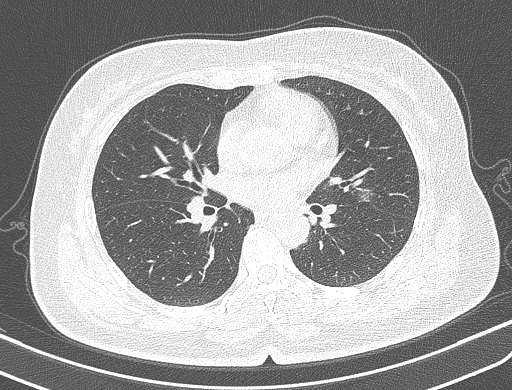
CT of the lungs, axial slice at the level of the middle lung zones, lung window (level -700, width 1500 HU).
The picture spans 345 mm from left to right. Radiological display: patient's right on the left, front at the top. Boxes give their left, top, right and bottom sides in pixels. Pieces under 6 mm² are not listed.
On this image: A nodule is seen in the mid left lung, surrounded by aerated lung; it measures about 14 x 11 mm here. It lies within left=355, top=188, right=375, bottom=203.
IMPRESSION: Primary lung cancer should be considered.